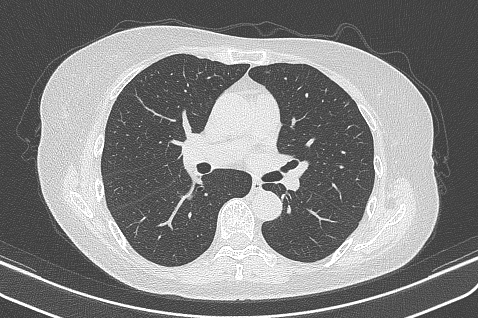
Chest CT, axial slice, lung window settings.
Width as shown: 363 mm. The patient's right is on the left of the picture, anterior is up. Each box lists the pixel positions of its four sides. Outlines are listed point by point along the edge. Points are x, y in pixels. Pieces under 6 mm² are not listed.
{"findings": "Two separate areas of tumor are outlined on this slice. The tumor lies in the mid right lung, surrounded by aerated lung. Part 1 measures about 8 by 6 mm. Part 2 measures about 6 x 5 mm. This slice lies near the lower end of the tumor.", "position": "Part 1. Its edge follows (192, 191) (195, 191) (196, 195) (192, 198) (189, 195) (187, 196). Part 2. It lies within left=178, top=193, right=184, bottom=198."}